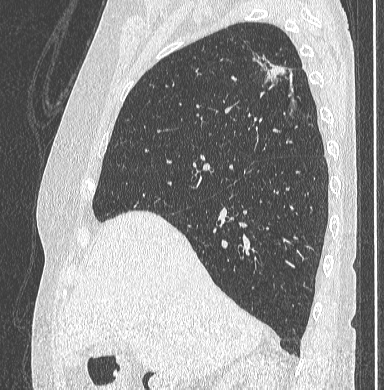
CT of the chest, sagittal reconstruction through the right lung, lung window settings.
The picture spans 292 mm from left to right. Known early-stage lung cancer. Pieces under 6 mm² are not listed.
Description: A solid nodule is seen in the upper right lung, surrounded by aerated lung, toward the back; it measures about 22 x 18 mm here.
IMPRESSION: In keeping with the known early-stage lung cancer.